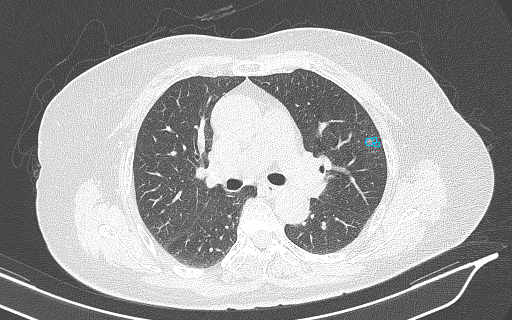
Thoracic CT, axial slice through the mid lungs, lung window (level -650, width 1500 HU).
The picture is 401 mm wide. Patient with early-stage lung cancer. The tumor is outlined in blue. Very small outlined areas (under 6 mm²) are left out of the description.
Findings: The outlined tumor is cut in two separate parts on this slice. The tumor lies within the mid left lung, with aerated lung around it. Part 1 measures about 9 by 6 mm. Part 2 measures about 4 x 3 mm. The tumor is larger on the slices above.